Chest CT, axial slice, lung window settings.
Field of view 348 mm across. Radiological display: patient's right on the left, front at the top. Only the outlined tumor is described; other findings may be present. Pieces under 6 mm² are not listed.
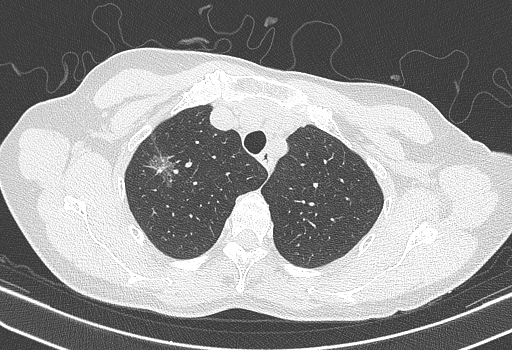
On this image: This slice shows a nodule in the upper right lung, surrounded by aerated lung, about 2.6 x 1.8 cm.
IMPRESSION: Suspicious for primary lung cancer.